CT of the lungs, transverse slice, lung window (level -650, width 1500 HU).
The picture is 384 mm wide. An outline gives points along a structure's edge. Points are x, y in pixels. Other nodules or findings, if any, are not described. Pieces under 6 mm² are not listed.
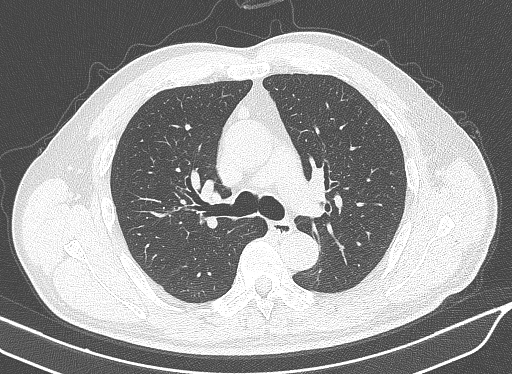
{"findings": "There is a nodule in the right lung, surrounded by aerated lung, toward the back, measuring about 13 by 9 mm on this slice.", "position": "Its edge follows (190, 284) (192, 284) (193, 286) (194, 285) (196, 286) (198, 293) (194, 294) (199, 295) (199, 297) (194, 297) (193, 295) (192, 296) (191, 293) (188, 293) (187, 291) (185, 292) (184, 290) (185, 288) (187, 291) (188, 289) (192, 288) (190, 287).", "impression": "Primary lung cancer should be considered."}